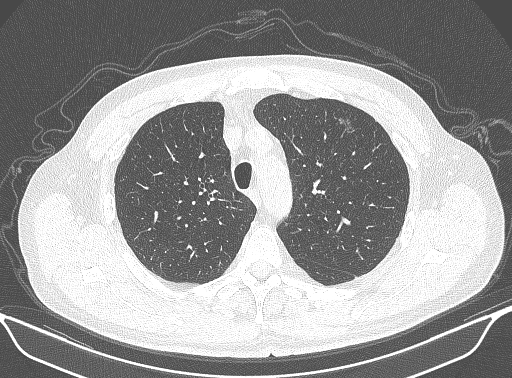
CT of the lungs, 4 axial slices from top to bottom, lung window (level -700, width 1500 HU).
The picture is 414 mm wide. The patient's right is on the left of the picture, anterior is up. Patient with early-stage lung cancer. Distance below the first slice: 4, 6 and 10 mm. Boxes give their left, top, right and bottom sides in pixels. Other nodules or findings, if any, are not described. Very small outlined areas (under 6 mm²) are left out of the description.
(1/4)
Two separate areas of tumor are outlined on this slice. The tumor lies in the upper left lung, surrounded by aerated lung, anteriorly. Part 1 measures about 11 by 6 mm. Part 2 measures about 4 x 4 mm. Part 1. Position: left=344, top=119, right=351, bottom=132. Part 2. Its bounding box is left=340, top=119, right=343, bottom=123.
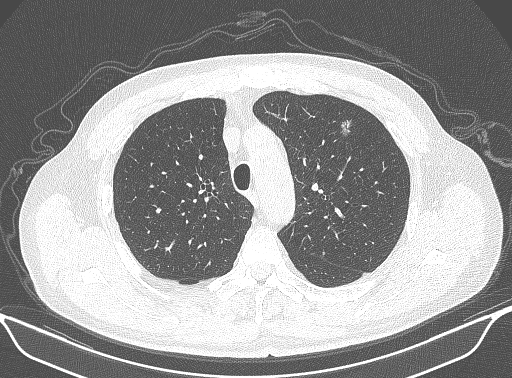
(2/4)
There is a nodule within the upper left lung, with aerated lung around it, anteriorly, measuring about 15 x 11 mm on this slice. It lies within left=339, top=120, right=352, bottom=137.
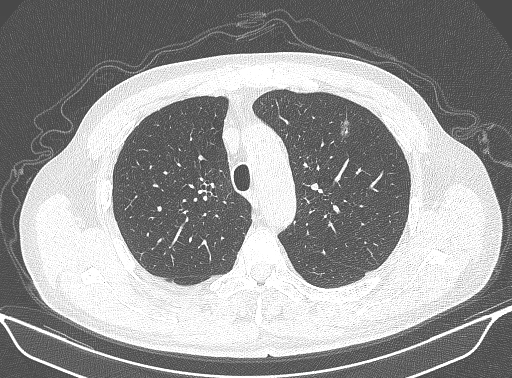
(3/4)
At this level it is about 1.5 x 1.0 cm. Its bounding box is left=340, top=120, right=350, bottom=137.
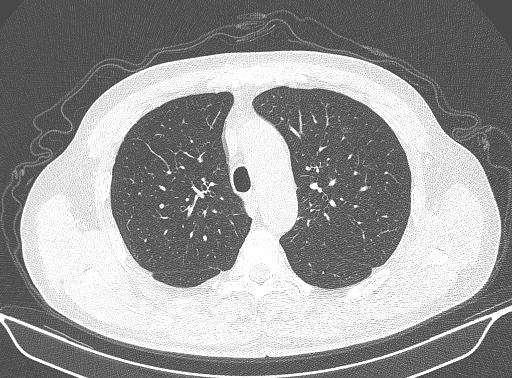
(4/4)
The nodule measures about 10 x 5 mm here. This slice lies near the lower end of the tumor. It lies within left=342, top=124, right=347, bottom=135.
Summary: The nodule measures 1.5 x 1.1 cm at its widest and spans 14 mm craniocaudally. In keeping with the known early-stage lung cancer.